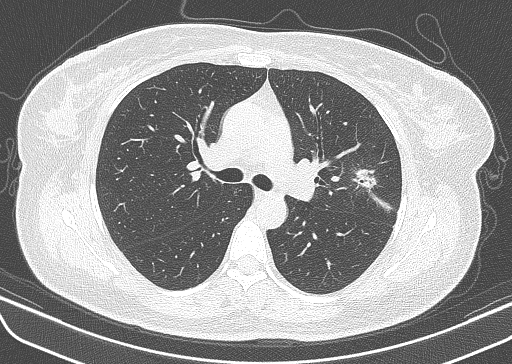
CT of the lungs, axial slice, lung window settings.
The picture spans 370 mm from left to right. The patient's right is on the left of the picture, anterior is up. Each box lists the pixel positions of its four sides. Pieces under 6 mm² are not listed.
Description: A nodule is seen in the left lung, surrounded by aerated lung; it measures about 23 by 18 mm here. Its bounding box is left=353, top=167, right=376, bottom=191.
Conclusion: Suspicious for primary lung cancer.